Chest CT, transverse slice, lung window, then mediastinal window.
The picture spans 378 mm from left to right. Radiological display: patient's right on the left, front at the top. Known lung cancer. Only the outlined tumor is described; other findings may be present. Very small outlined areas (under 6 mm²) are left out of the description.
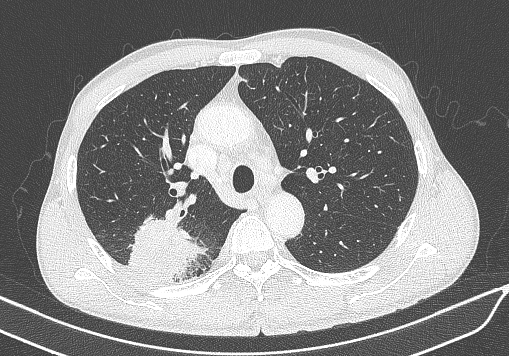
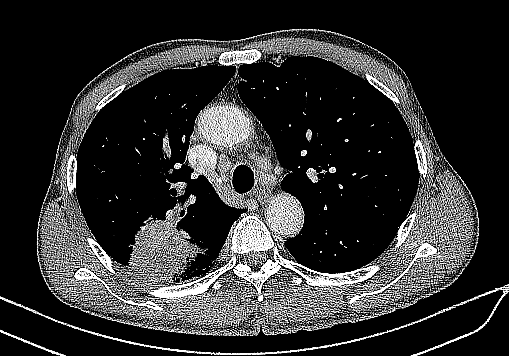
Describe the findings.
Solid mass in the right lung, posteriorly, about 52 by 48 mm in this plane. This is the known lung cancer.
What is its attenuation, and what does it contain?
It has a median density of about 60 HU.